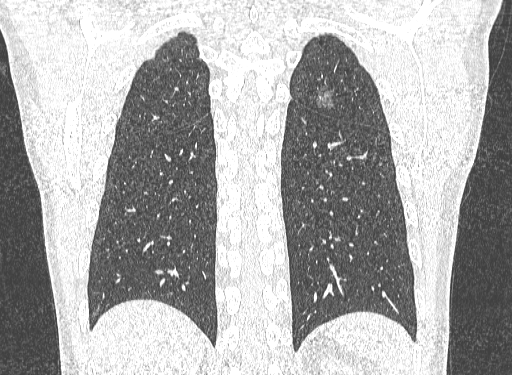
Thoracic CT, coronal reformatted image, lung window (level -650, width 1500 HU).
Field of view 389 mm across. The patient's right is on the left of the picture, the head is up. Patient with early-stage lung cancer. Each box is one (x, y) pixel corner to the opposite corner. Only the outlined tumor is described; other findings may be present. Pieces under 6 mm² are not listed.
FINDINGS: There is a pure ground-glass nodule within the upper left lung, with aerated lung around it, measuring about 22 x 16 mm on this plane. Position: (313, 87) to (335, 108).
Summary: In keeping with the known early-stage lung cancer.